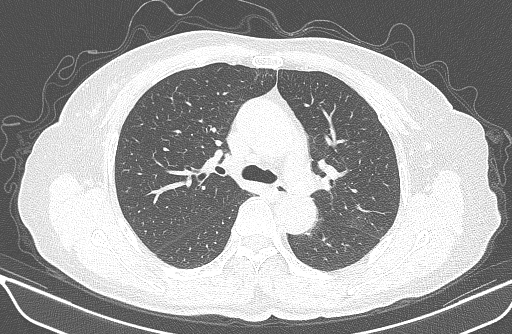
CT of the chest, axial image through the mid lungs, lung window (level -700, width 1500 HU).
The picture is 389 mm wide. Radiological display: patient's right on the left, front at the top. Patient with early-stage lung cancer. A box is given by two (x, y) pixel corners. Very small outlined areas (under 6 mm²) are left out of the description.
On this image: There is a nodule in the mid left lung, surrounded by aerated lung, posteriorly, measuring about 10 by 8 mm on this slice. This slice lies near the lower end of the tumor. Position: (352, 216)-(363, 225).